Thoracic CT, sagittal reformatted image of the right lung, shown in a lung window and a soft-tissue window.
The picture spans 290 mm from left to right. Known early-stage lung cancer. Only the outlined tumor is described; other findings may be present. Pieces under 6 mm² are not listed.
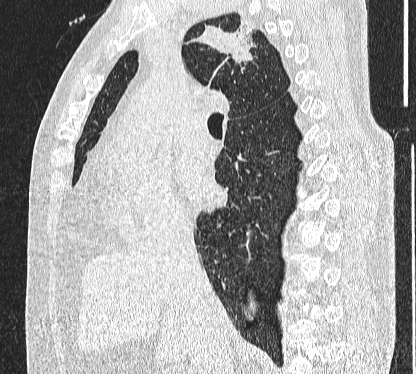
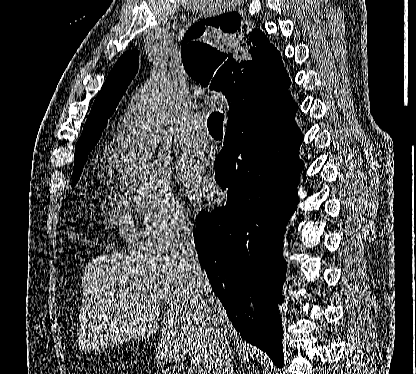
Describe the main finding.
Solid mass in the upper right lung, about 33 x 28 mm in this plane. This is the known early-stage lung cancer.